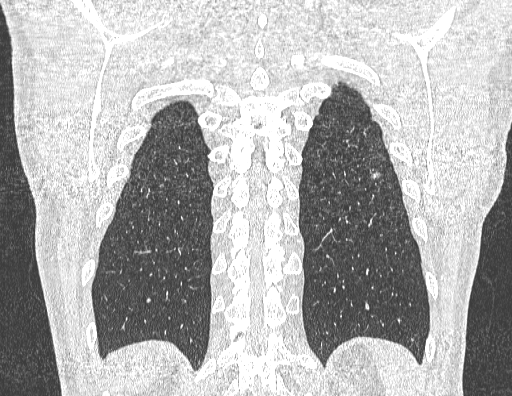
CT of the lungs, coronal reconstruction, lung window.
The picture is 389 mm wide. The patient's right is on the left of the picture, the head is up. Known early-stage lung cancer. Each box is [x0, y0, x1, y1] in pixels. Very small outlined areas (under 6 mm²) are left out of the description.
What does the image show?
There is a solid nodule within the mid left lung, with aerated lung around it, measuring about 12 x 9 mm on this plane. In keeping with the known early-stage lung cancer.
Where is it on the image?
Position: [370, 168, 380, 181].